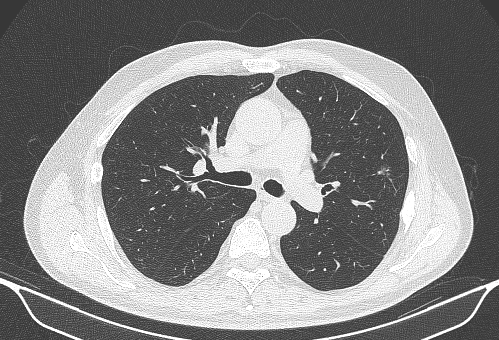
Thoracic CT, transverse slice at the level of the middle lung zones, lung window settings.
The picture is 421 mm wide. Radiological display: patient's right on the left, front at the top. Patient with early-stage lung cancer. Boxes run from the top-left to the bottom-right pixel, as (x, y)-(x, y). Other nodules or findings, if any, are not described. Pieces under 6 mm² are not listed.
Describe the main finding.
A nodule is seen in the mid left lung, surrounded by aerated lung; it measures about 12 by 12 mm here. In keeping with the known early-stage lung cancer.
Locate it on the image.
Its bounding box is (379, 165)-(391, 178).